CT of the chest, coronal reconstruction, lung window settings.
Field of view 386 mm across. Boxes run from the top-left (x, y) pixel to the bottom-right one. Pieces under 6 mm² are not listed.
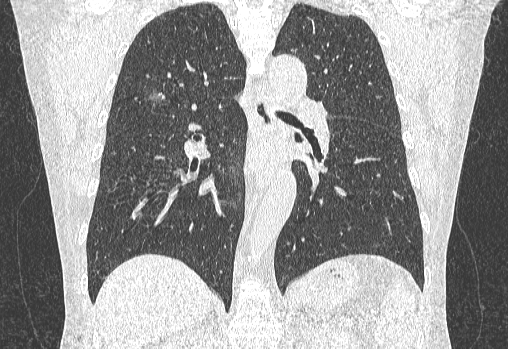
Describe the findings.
This plane shows a nodule within the right lung, with aerated lung around it, about 11 by 10 mm. Only the margin of the tumor lies in this plane.
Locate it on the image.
Location on the image: (149, 92) to (162, 103).